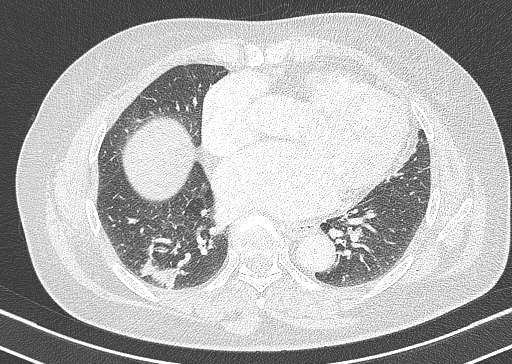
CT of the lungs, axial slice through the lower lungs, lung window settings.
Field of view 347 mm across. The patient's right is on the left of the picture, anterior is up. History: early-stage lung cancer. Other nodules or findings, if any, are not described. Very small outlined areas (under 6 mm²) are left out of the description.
On this image: This slice shows a lesion within the lower right lung, toward the back, about 2.4 x 1.7 cm.
Conclusion: This is the known early-stage lung cancer.